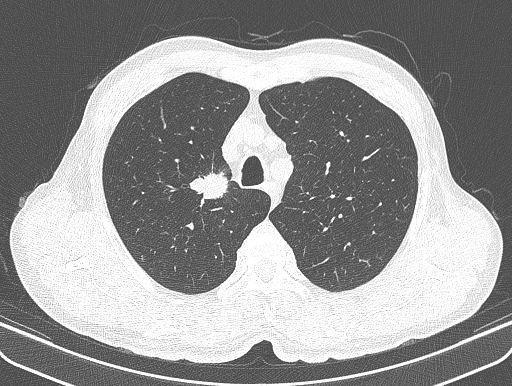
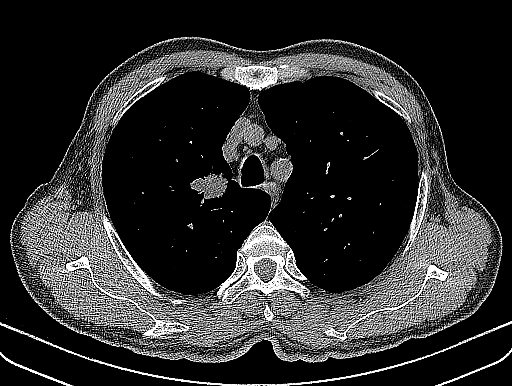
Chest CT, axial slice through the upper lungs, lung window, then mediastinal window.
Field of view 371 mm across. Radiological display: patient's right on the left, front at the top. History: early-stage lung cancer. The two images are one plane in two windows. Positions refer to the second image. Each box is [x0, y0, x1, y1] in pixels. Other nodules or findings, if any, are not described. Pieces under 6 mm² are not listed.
This slice shows a solid nodule within the upper right lung, about 28 by 20 mm. It has a median density of about 15 HU. Location on the image: [190, 173, 227, 199]. This is the known early-stage lung cancer.